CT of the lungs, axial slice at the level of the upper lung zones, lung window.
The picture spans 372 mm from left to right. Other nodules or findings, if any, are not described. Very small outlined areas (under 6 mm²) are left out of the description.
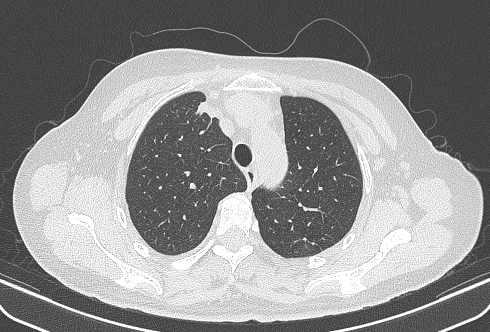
There is a solid nodule within the upper right lung, toward the front, measuring about 18 x 16 mm on this slice. Primary lung cancer should be considered.